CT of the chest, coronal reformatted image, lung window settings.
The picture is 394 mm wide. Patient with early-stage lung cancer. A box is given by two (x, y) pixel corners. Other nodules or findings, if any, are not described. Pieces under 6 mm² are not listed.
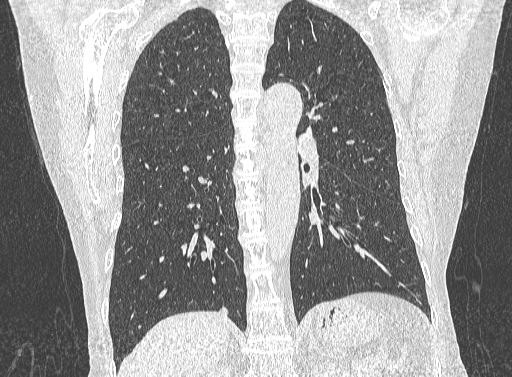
- Findings: Nodule within the lower right lung, about 8 by 8 mm in this plane.
- Position: It lies within (219, 305)-(228, 313).
- Impression: This is the known early-stage lung cancer.